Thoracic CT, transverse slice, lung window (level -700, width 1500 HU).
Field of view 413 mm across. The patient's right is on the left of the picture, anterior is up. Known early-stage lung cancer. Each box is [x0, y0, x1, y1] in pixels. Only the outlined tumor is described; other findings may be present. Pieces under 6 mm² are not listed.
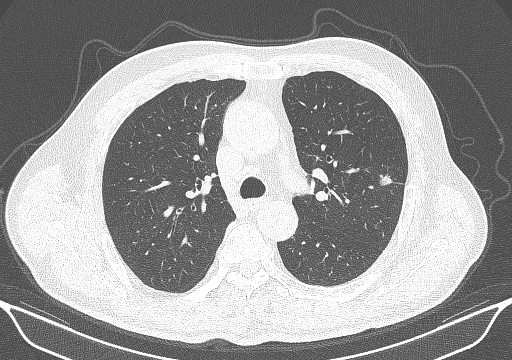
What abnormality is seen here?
This slice shows a solid nodule in the left lung, surrounded by aerated lung, about 14 by 10 mm. In keeping with the known early-stage lung cancer.
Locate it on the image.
It lies within [378, 175, 394, 185].